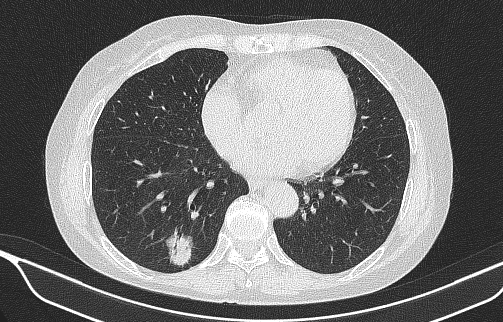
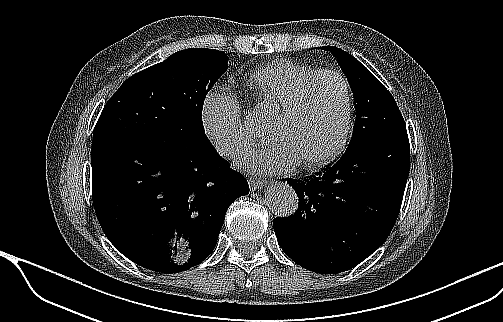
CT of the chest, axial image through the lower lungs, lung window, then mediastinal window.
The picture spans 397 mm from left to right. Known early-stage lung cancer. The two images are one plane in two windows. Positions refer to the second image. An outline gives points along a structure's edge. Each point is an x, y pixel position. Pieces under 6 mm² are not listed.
Nodule within the lower right lung, with aerated lung around it, toward the back, about 2.8 x 2.6 cm in this plane. Outline: (173, 234) (175, 235) (184, 234) (191, 235) (194, 246) (191, 251) (192, 255) (189, 258) (188, 263) (186, 264) (176, 265) (169, 261) (168, 258) (169, 256) (167, 254) (169, 251) (167, 249) (165, 241). In keeping with the known early-stage lung cancer.